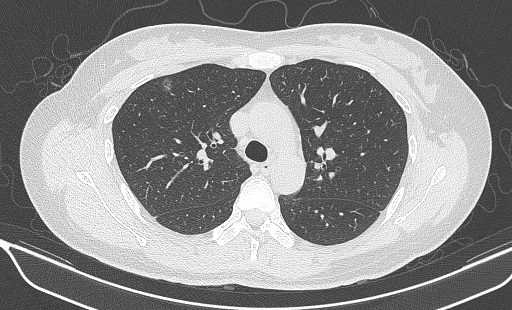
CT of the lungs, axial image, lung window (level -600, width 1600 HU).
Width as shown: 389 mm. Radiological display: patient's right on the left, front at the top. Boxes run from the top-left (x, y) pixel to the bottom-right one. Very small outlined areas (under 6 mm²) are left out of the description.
On this image: Nodule in the right lung, surrounded by aerated lung, anteriorly, about 14 x 10 mm in this plane. Location on the image: (160, 77) to (172, 95).
Conclusion: Concerning for primary lung cancer.